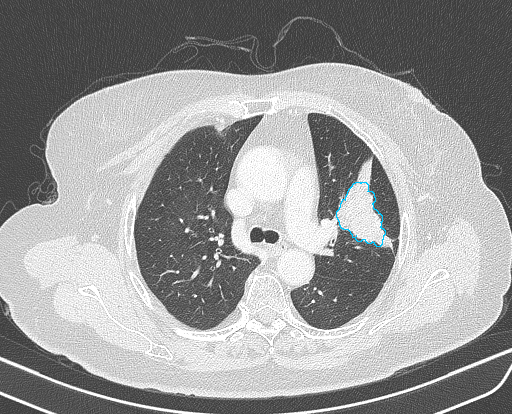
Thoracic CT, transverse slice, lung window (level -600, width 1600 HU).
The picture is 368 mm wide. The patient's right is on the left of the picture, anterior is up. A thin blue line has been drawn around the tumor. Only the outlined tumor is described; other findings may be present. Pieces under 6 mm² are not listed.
{"findings": "Solid mass in the left lung, about 4.8 x 3.0 cm in this plane.", "impression": "Primary lung cancer should be considered."}